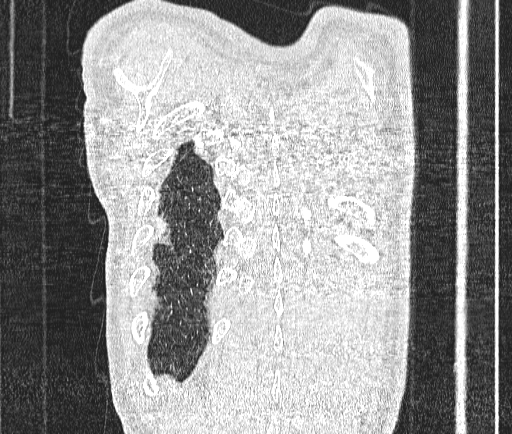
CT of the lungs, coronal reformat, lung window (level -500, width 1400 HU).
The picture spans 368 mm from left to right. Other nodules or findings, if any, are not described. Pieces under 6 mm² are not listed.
There is a nodule within the right lung, measuring about 16 by 12 mm on this plane. Primary lung cancer should be considered.